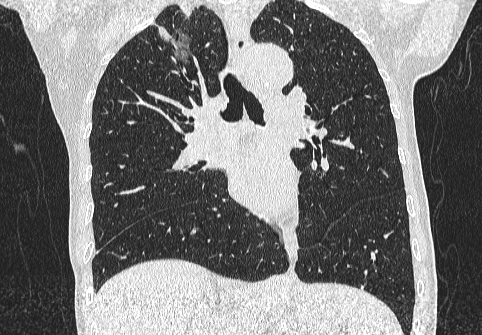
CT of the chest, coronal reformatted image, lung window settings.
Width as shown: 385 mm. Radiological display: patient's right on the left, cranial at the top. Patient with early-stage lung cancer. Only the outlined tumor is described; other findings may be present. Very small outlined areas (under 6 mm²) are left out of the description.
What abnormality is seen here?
A nodule is seen within the upper right lung, with aerated lung around it; it measures about 38 x 22 mm here. This is the known early-stage lung cancer.